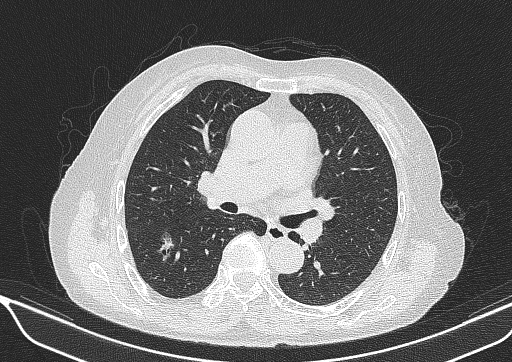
CT of the lungs, axial image, lung window settings.
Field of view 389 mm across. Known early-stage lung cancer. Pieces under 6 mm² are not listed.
This slice shows a nodule in the mid right lung, surrounded by aerated lung, toward the back, about 26 by 16 mm. In keeping with the known early-stage lung cancer.